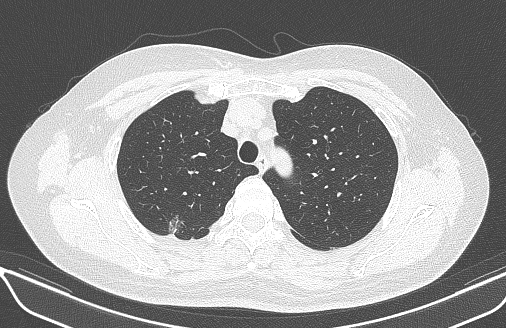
Thoracic CT, axial image through the upper lungs, lung window settings.
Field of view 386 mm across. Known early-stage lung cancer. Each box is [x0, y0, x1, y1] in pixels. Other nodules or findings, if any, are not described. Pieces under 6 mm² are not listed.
Findings: This slice shows a lesion in the upper right lung, surrounded by aerated lung, toward the back, about 14 by 12 mm. This slice lies near the upper end of the tumor. Location on the image: [168, 217, 185, 233].